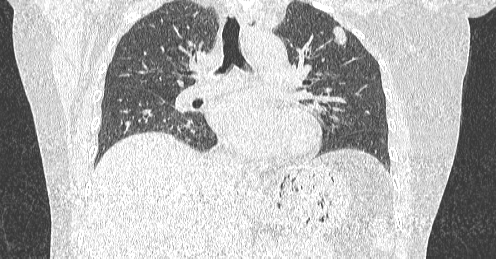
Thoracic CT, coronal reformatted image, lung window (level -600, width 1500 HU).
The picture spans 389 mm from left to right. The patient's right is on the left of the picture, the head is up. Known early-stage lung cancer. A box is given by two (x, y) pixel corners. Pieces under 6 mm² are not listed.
Findings: A solid nodule is seen in the upper left lung; it measures about 1.8 x 1.1 cm here. Location on the image: (334, 24)-(347, 44).
IMPRESSION: This is the known early-stage lung cancer.